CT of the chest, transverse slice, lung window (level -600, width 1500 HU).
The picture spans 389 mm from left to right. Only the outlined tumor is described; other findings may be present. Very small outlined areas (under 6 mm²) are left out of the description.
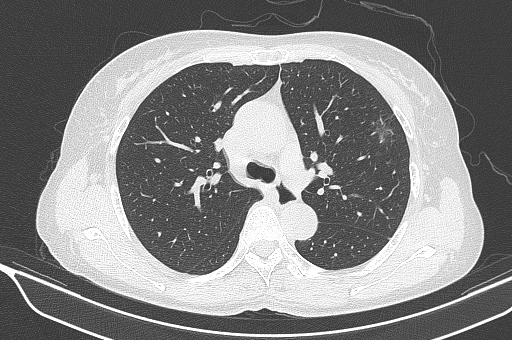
Nodule within the left lung, with aerated lung around it, about 22 by 14 mm in this plane. Suspicious for primary lung cancer.